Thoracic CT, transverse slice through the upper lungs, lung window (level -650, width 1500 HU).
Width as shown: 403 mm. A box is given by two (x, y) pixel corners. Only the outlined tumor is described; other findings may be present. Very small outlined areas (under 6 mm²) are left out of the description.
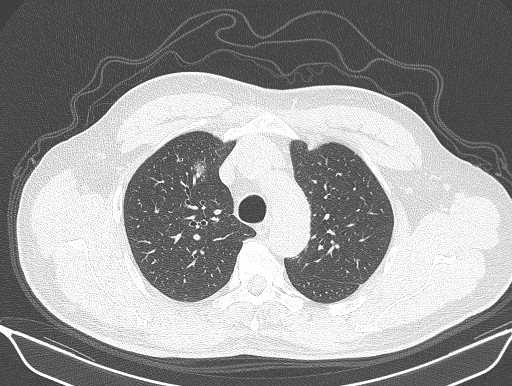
Findings: This slice shows a nodule in the upper right lung, surrounded by aerated lung, toward the front, about 14 x 13 mm. Location on the image: (191, 160)-(205, 177).
Summary: Suspicious for primary lung cancer.